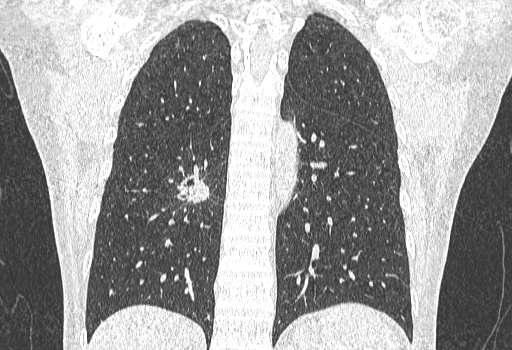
CT of the chest, coronal reformat, lung window settings.
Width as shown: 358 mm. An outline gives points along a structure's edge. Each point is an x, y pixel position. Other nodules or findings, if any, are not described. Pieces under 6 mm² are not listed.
There is a nodule within the right lung, measuring about 2.7 x 2.4 cm on this plane. Outline: (196, 167) (199, 169) (199, 176) (197, 177) (197, 181) (198, 182) (199, 180) (202, 180) (209, 190) (209, 195) (207, 198) (204, 198) (202, 202) (197, 205) (194, 204) (192, 201) (182, 202) (178, 199) (178, 186) (180, 180) (184, 179) (185, 177) (190, 177). Concerning for primary lung cancer.